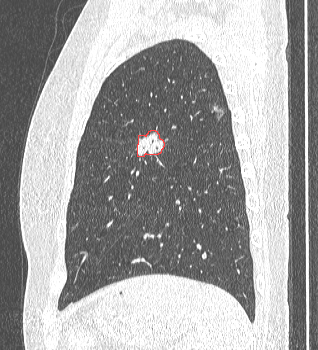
Thoracic CT, sagittal reformatted image of the left lung, lung window (level -700, width 1500 HU).
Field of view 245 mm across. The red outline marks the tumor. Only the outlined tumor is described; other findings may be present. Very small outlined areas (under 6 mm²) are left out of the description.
On this image: This plane shows a solid lesion in the mid left lung, surrounded by aerated lung, about 23 by 21 mm.
Impression: Suspicious for primary lung cancer.